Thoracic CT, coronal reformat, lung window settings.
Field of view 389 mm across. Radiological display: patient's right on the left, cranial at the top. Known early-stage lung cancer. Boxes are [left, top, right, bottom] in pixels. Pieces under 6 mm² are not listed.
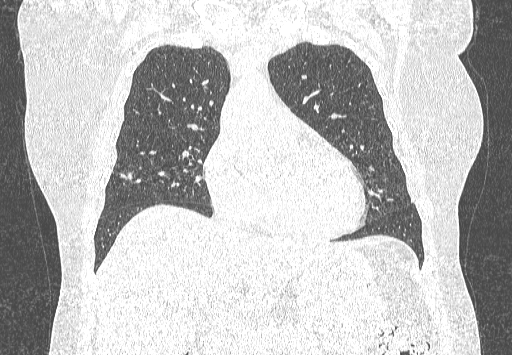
Description: Nodule within the right lung, with aerated lung around it, about 1.2 x 1.1 cm in this plane. It lies within [119, 171, 133, 182].
IMPRESSION: In keeping with the known early-stage lung cancer.